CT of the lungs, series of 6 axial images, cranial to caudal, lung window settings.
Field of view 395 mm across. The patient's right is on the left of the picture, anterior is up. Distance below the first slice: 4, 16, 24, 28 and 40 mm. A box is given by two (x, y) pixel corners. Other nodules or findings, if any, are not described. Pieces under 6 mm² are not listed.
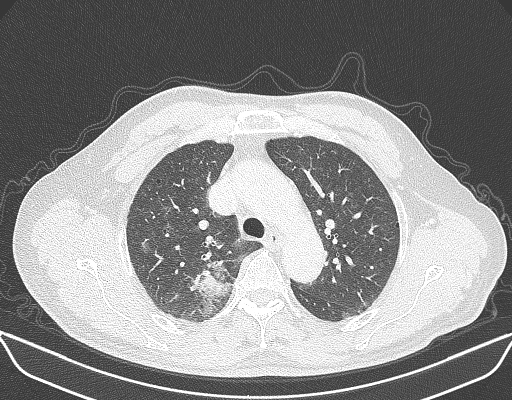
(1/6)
Mass within the upper right lung, posteriorly, about 36 x 24 mm in this plane. It lies within (194, 259)-(222, 304).
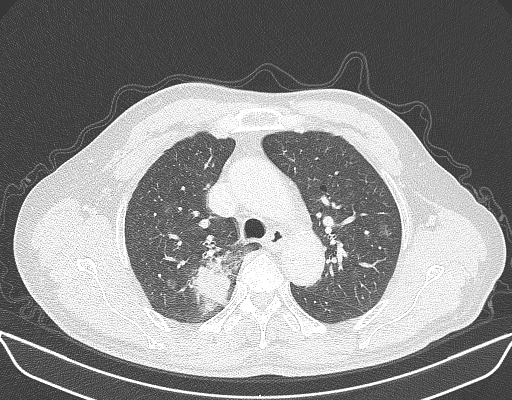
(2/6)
It measures about 4.8 x 3.4 cm on this slice. It lies within (192, 247)-(231, 306).
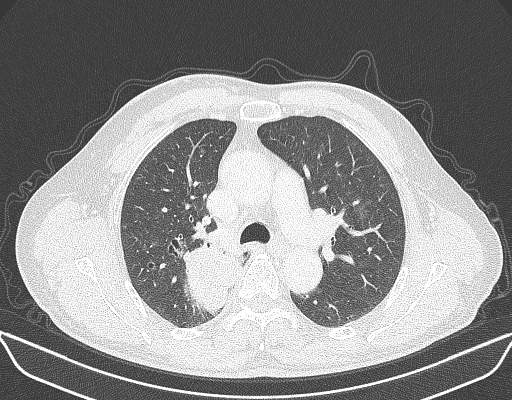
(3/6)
A solid mass is seen within the right lung, toward the back; it measures about 52 x 46 mm here. Location on the image: (183, 247)-(240, 310).
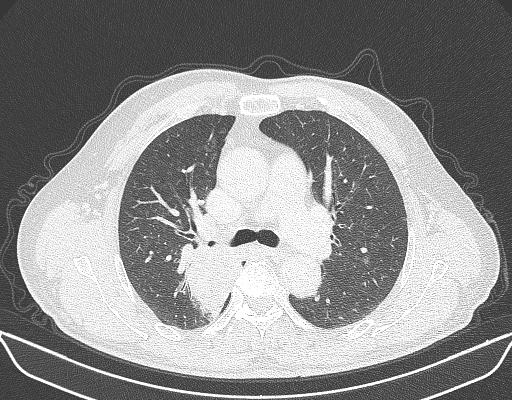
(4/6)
It measures about 54 by 46 mm on this slice. Position: (181, 247)-(240, 314).
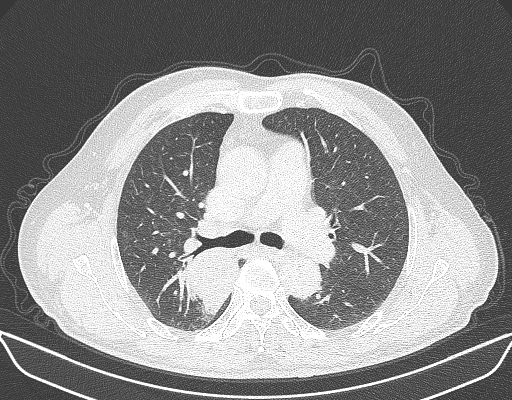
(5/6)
It measures about 5.3 x 4.5 cm on this slice. Its bounding box is (182, 246)-(239, 313).
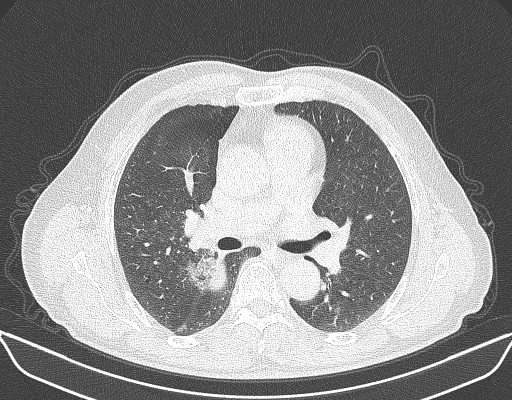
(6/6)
There is a mass within the mid right lung, posteriorly, measuring about 34 by 30 mm on this slice. Location on the image: (188, 255)-(230, 295).
Conclusion: Solid mass measuring 54 by 46 mm on its widest slice and 49 mm from top to bottom, volume about 57 mL. Suspicious for primary lung cancer.